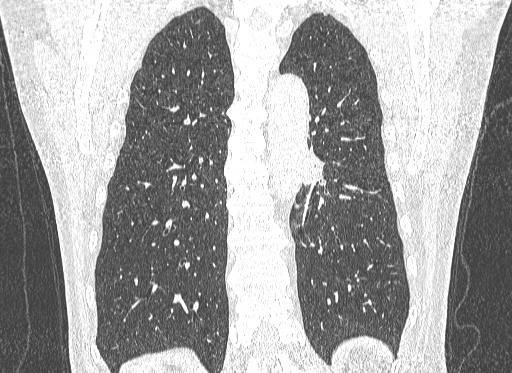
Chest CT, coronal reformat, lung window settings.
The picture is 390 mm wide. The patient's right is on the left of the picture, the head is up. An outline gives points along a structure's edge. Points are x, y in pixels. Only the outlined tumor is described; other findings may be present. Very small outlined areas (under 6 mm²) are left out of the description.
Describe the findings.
A solid lesion is seen within the mid left lung; it measures about 2.6 x 2.0 cm here. Concerning for primary lung cancer.
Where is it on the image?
Outline: (310, 154) (316, 155) (320, 159) (323, 160) (323, 166) (321, 168) (322, 179) (317, 184) (302, 185) (301, 181) (303, 177) (301, 175) (301, 164) (304, 162) (304, 159) (306, 156).